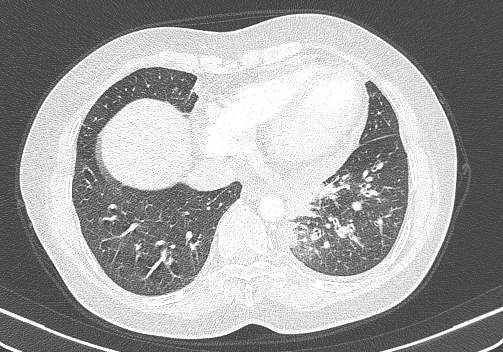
CT of the chest, axial image through the lower lungs, lung window (level -650, width 1500 HU).
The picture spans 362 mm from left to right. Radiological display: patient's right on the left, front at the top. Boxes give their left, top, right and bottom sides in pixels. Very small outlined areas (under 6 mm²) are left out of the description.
Lesion in the lower left lung, about 3.0 x 1.9 cm in this plane. The tumor is larger on the slices above. Position: left=284, top=199, right=307, bottom=238.